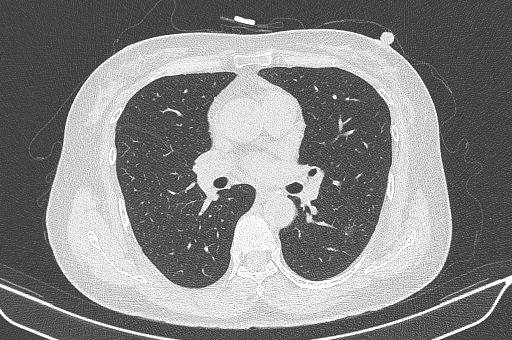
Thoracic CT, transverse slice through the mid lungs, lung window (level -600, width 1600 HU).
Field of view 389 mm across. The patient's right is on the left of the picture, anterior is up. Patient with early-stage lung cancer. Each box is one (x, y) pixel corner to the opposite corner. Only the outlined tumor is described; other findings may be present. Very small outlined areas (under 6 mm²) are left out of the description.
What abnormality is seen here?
This slice shows a nodule within the mid left lung, with aerated lung around it, toward the back, about 11 by 9 mm. The tumor is larger on the slices above.
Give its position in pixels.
It lies within (343, 225) to (355, 236).